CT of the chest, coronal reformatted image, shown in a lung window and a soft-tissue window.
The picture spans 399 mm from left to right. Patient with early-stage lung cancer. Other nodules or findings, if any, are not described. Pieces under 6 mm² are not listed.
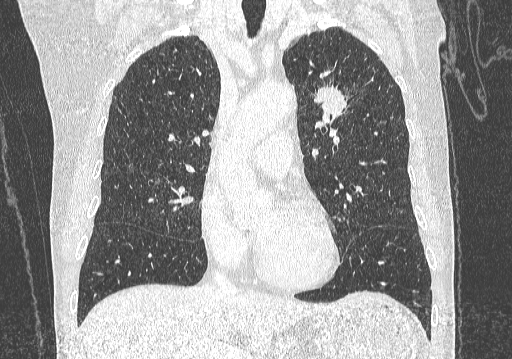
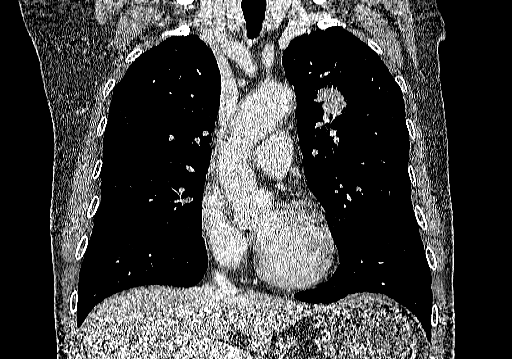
This plane shows a solid nodule in the left lung, surrounded by aerated lung, about 30 by 24 mm. It has a median density of about 60 HU. This is the known early-stage lung cancer.